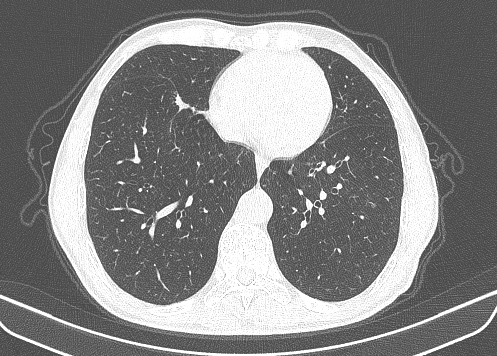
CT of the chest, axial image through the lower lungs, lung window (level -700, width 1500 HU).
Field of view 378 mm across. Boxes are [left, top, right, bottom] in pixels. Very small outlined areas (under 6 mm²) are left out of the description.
Description: This slice shows a nodule within the lower left lung, with aerated lung around it, about 9 x 6 mm. This slice lies near the upper end of the tumor. Its bounding box is [367, 200, 376, 207].